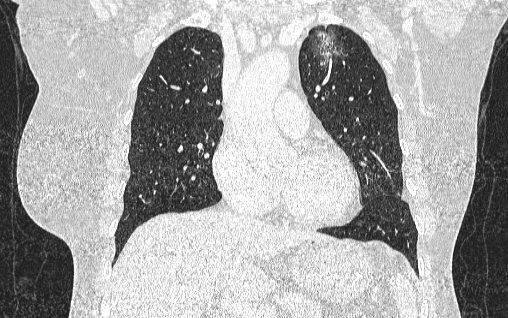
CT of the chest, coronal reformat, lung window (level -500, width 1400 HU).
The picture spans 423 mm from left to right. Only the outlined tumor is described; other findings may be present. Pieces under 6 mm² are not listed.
Description: A mass is seen in the upper left lung; it measures about 38 x 31 mm here.
Impression: Primary lung cancer should be considered.